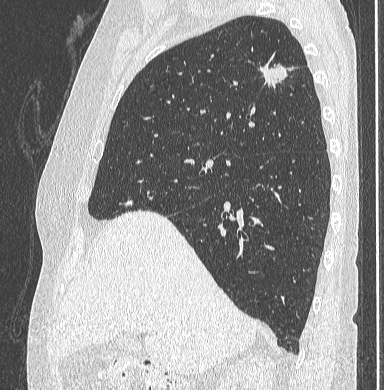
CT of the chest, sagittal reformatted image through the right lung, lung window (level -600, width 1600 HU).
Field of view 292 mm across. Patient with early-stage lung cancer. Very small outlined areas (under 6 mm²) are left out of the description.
This plane shows a solid nodule within the upper right lung, with aerated lung around it, posteriorly, about 28 x 20 mm. This is the known early-stage lung cancer.